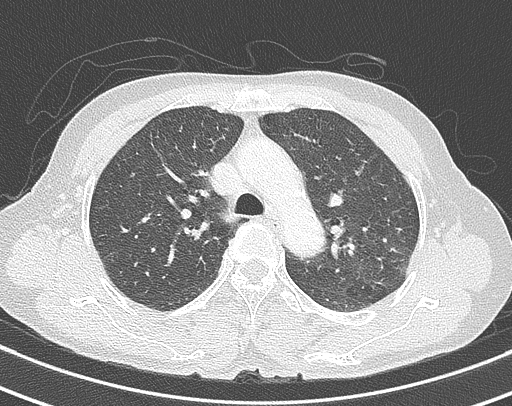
Chest CT, axial image through the upper lungs, lung window.
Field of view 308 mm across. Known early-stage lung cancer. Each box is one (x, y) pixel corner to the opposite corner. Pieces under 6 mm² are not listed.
Lesion in the upper left lung, surrounded by aerated lung, about 13 by 8 mm in this plane. This slice lies near the upper end of the tumor. Location on the image: (377, 237) to (396, 249).